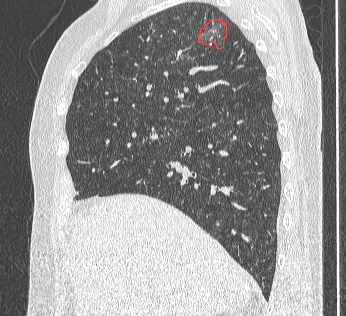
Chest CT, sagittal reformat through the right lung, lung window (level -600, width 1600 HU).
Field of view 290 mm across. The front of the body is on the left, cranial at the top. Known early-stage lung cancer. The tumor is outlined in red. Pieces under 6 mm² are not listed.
- Findings: A nodule is seen within the upper right lung, with aerated lung around it, toward the back; it measures about 26 by 24 mm here.
- Impression: This is the known early-stage lung cancer.